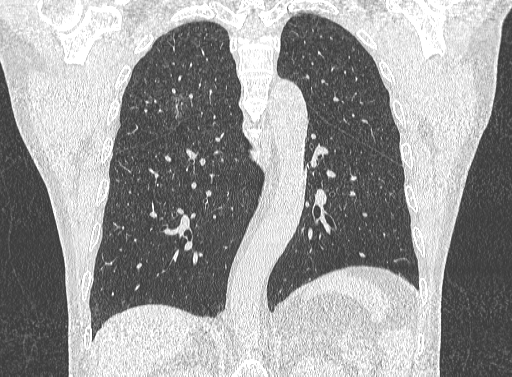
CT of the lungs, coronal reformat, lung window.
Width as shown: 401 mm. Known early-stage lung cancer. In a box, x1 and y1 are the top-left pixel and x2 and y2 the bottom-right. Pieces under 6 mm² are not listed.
{"findings": "A nodule is seen in the right lung, surrounded by aerated lung; it measures about 20 x 17 mm here.", "position": "Its bounding box is x1=170 y1=94 x2=184 y2=116.", "impression": "This is the known early-stage lung cancer."}